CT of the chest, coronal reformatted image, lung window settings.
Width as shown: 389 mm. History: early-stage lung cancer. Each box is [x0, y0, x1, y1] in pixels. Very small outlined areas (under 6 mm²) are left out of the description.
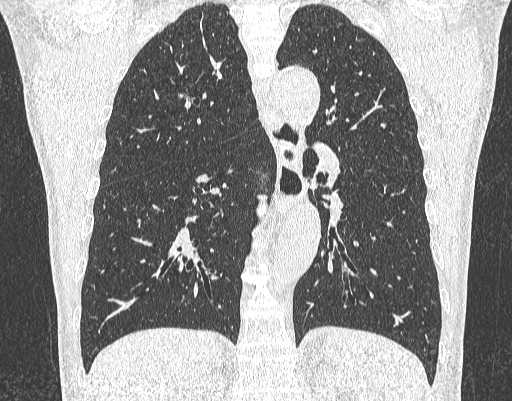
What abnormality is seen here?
A nodule is seen within the upper right lung, with aerated lung around it; it measures about 15 x 10 mm here. In keeping with the known early-stage lung cancer.
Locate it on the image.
Position: [179, 92, 193, 106].